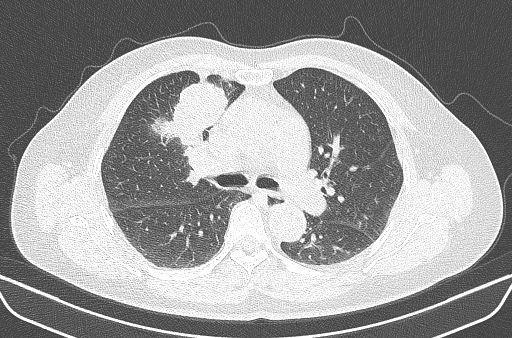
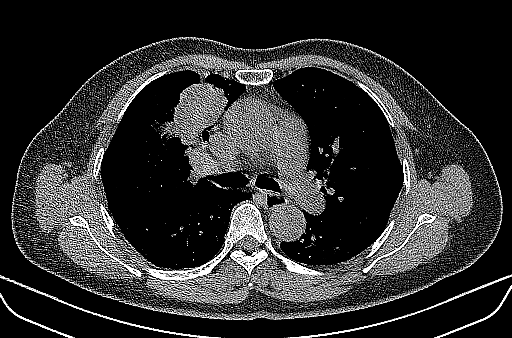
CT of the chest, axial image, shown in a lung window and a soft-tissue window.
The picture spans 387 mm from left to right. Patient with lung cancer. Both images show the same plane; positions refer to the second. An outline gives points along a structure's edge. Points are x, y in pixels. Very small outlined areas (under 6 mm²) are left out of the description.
- Findings: A solid mass is seen in the mid right lung, toward the front; it measures about 51 by 36 mm here.
- Appearance: It has a median density of about 40 HU.
- Position: Its outline runs through 202,80 206,80 216,88 218,86 224,92 227,100 225,108 220,116 215,117 213,126 207,126 200,131 201,133 196,133 195,139 181,139 178,136 174,136 173,132 174,107 179,102 180,93 185,88.
- Impression: In keeping with the known lung cancer.